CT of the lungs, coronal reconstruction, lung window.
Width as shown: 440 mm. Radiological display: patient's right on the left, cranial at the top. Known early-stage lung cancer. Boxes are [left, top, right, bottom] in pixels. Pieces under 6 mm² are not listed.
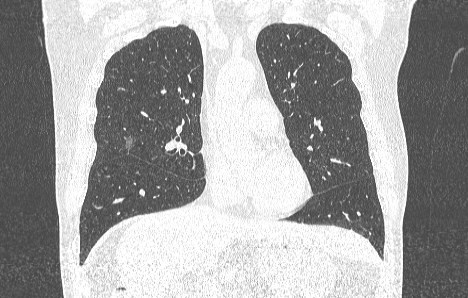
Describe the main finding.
Pure ground-glass nodule in the mid right lung, surrounded by aerated lung, about 14 by 11 mm in this plane. This is the known early-stage lung cancer.
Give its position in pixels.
Position: [123, 135, 135, 148].